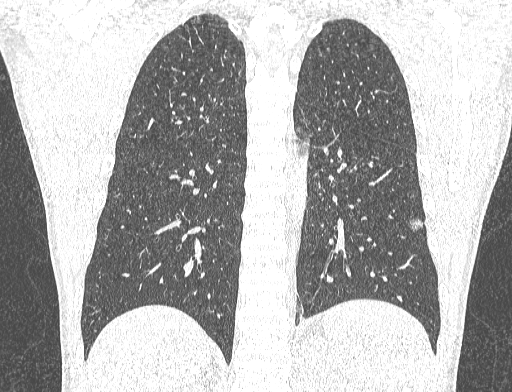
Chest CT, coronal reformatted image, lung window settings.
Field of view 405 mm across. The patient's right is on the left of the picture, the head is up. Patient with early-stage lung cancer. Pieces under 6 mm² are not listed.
{"findings": "Nodule within the left lung, about 15 x 13 mm in this plane.", "impression": "In keeping with the known early-stage lung cancer."}